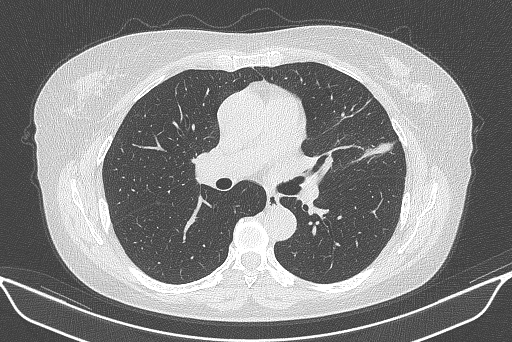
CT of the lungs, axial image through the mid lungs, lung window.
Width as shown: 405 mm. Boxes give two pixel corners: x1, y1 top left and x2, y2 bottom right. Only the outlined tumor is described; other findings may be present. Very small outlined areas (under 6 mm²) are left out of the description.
Findings: This slice shows a lesion in the mid left lung, surrounded by aerated lung, anteriorly, about 4 by 3 mm. The tumor is larger on the slices above. Position: x1=343 y1=116 x2=346 y2=118.